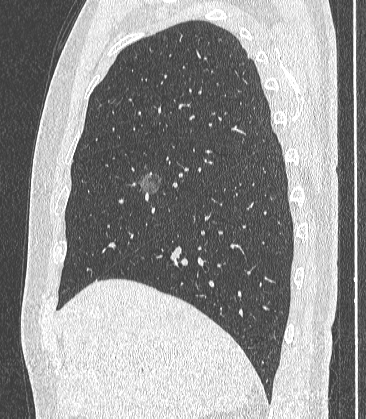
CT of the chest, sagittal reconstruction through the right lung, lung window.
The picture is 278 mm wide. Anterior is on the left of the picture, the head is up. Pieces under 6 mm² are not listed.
Description: There is a pure ground-glass nodule within the mid right lung, with aerated lung around it, measuring about 20 x 17 mm on this plane.
IMPRESSION: Primary lung cancer should be considered.